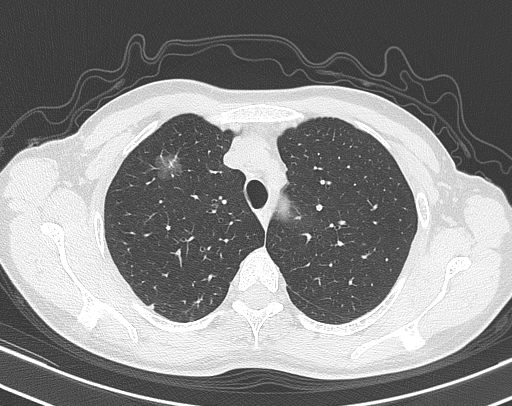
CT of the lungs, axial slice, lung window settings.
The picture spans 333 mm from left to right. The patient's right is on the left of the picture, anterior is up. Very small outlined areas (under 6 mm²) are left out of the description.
There is a nodule within the upper right lung, with aerated lung around it, anteriorly, measuring about 2.0 x 1.8 cm on this slice. Suspicious for primary lung cancer.